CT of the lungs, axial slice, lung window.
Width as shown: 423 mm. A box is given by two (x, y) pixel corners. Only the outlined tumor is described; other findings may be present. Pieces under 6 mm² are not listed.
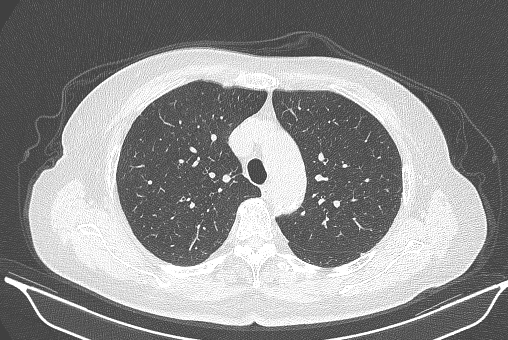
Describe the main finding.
Lesion within the upper right lung, about 7 by 7 mm in this plane. The tumor is larger on the slices above.
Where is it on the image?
Position: (223, 175)-(229, 181).